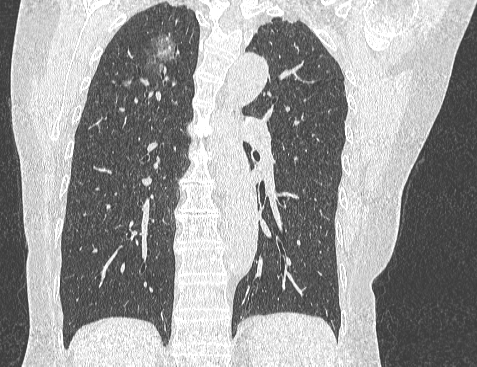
Thoracic CT, coronal reformat, lung window.
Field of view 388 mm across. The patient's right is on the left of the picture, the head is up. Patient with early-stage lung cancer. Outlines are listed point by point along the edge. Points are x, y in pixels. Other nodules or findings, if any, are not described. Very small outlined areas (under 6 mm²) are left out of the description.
Findings: A mass is seen within the upper right lung, with aerated lung around it; it measures about 33 x 25 mm here. Outline: (163, 31) (171, 33) (172, 40) (178, 43) (177, 54) (174, 54) (172, 58) (168, 58) (167, 61) (160, 61) (159, 68) (154, 69) (153, 62) (149, 61) (146, 49) (152, 48) (151, 41) (152, 38) (157, 37) (157, 32) (160, 33).
Conclusion: In keeping with the known early-stage lung cancer.